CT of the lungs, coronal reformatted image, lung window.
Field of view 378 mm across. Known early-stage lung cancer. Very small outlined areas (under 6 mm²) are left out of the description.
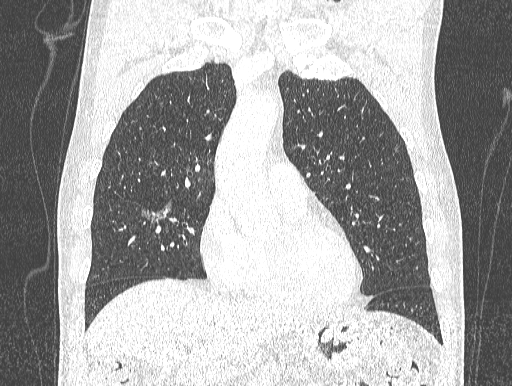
This plane shows a lesion in the lower right lung, surrounded by aerated lung, about 2.6 x 2.1 cm. In keeping with the known early-stage lung cancer.